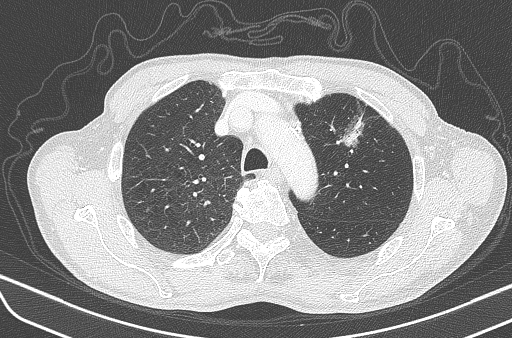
Chest CT, axial image through the upper lungs, lung window.
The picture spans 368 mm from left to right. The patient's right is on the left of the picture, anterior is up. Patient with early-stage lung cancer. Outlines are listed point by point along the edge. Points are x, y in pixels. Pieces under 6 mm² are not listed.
On this image: Nodule within the upper left lung, with aerated lung around it, toward the front, about 23 by 15 mm in this plane. Outline: 356,117 360,117 363,120 362,129 363,134 358,140 356,146 352,145 348,146 346,143 342,142 342,137 345,135 344,129 346,125.
Conclusion: This is the known early-stage lung cancer.